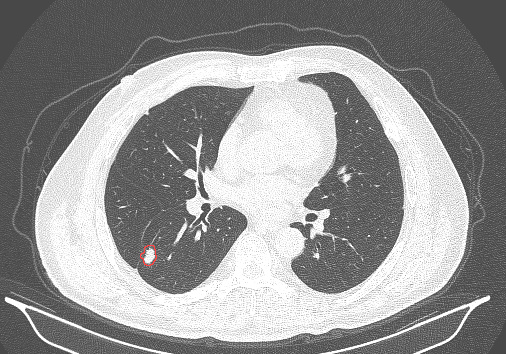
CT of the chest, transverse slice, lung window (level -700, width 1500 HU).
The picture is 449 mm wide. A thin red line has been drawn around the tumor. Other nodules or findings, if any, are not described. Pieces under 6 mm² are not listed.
This slice shows a solid nodule within the mid right lung, with aerated lung around it, posteriorly, about 18 by 13 mm. Primary lung cancer should be considered.